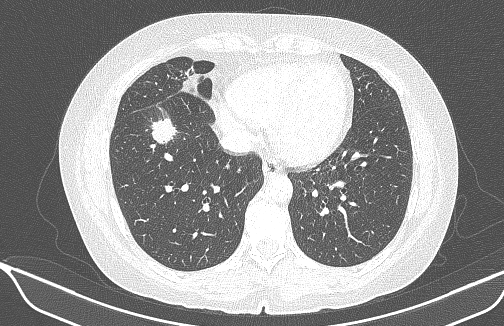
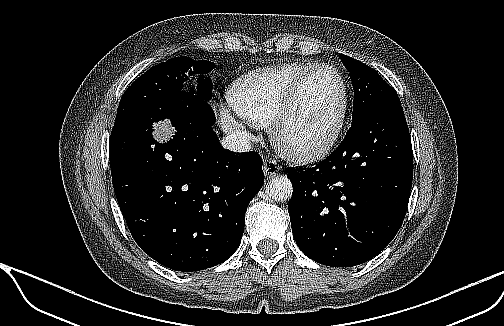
CT of the lungs, axial slice, lung window, then mediastinal window.
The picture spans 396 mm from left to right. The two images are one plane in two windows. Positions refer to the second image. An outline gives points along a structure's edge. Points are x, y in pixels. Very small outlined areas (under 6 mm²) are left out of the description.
This slice shows a solid nodule in the lower right lung, surrounded by aerated lung, about 23 x 20 mm. It has a median attenuation of about 45 HU. Its edge follows 165,118 171,121 173,127 176,129 177,136 173,137 171,139 168,139 164,142 158,142 153,137 153,133 151,131 152,124 156,121 160,122. Primary lung cancer should be considered.